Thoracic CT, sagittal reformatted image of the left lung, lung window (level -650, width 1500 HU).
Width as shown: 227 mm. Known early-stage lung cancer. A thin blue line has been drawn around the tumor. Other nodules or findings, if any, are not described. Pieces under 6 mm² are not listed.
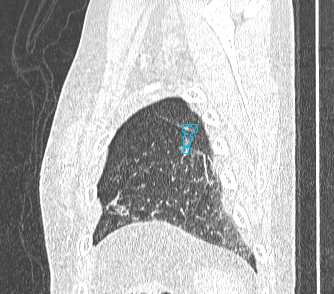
Description: Two separate areas of tumor are outlined on this plane. The tumor lies in the mid left lung, surrounded by aerated lung. Part 1 measures about 1.6 x 1.0 cm. Part 2 measures about 5 x 4 mm. Only the margin of the tumor lies in this plane.